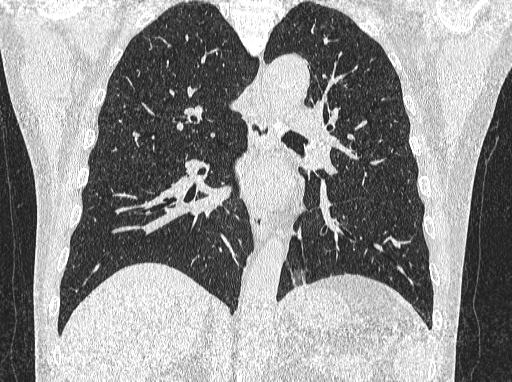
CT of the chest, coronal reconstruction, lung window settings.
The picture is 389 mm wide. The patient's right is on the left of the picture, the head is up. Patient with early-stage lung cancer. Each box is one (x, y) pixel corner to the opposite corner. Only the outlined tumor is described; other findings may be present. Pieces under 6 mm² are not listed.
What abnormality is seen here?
Nodule within the mid right lung, about 11 by 7 mm in this plane. In keeping with the known early-stage lung cancer.
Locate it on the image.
It lies within (144, 187) to (154, 199).